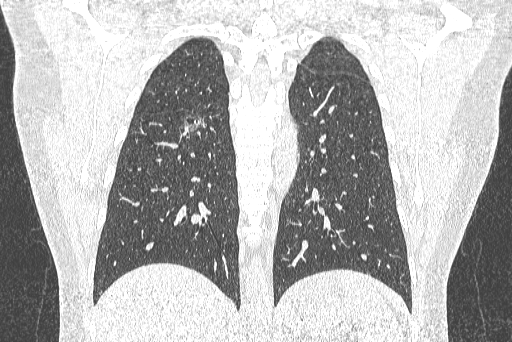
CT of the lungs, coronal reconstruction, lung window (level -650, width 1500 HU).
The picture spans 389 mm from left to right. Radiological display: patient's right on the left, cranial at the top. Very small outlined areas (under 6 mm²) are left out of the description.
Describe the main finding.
There is a nodule in the mid right lung, surrounded by aerated lung, measuring about 21 x 16 mm on this plane. Concerning for primary lung cancer.